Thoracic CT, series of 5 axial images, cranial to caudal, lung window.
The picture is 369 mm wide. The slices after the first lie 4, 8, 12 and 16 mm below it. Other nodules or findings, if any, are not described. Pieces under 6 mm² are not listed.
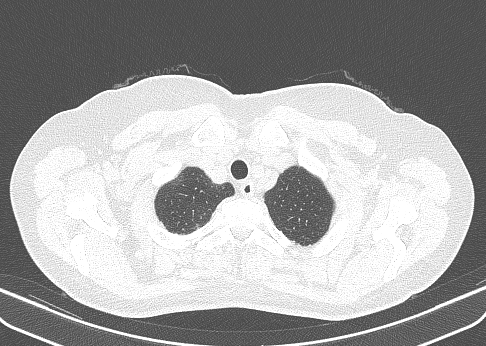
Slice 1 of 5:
This slice shows a lesion within the upper right lung, about 18 by 10 mm. This slice lies near the upper end of the tumor.
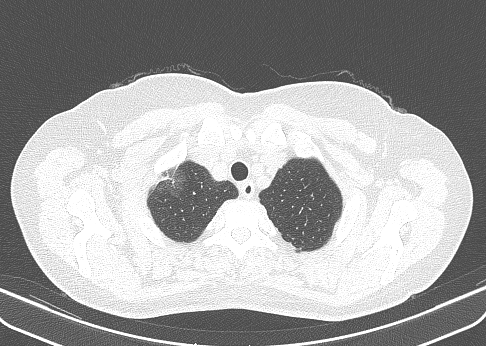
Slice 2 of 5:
At this level it is about 29 by 19 mm.
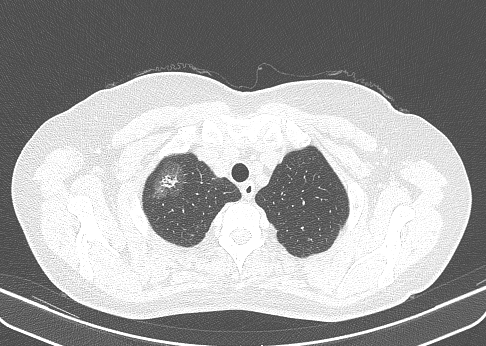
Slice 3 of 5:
Mass within the upper right lung, with aerated lung around it, about 32 by 22 mm in this plane.
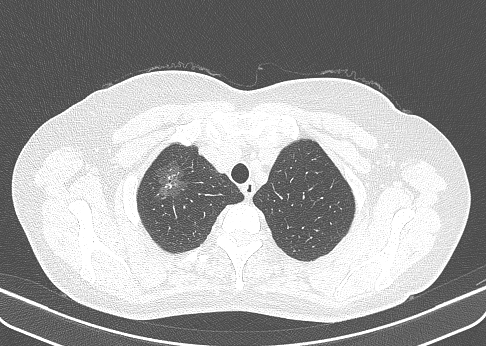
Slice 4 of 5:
It measures about 28 x 23 mm on this slice.
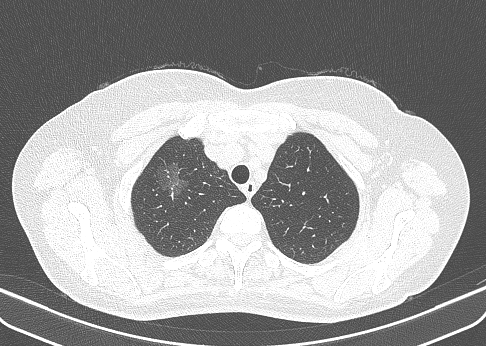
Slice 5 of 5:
At this level it is about 26 by 25 mm.
Summary: Mass measuring 3.2 x 2.2 cm on its widest slice and 25 mm from top to bottom, volume about 7.9 mL. Suspicious for primary lung cancer.